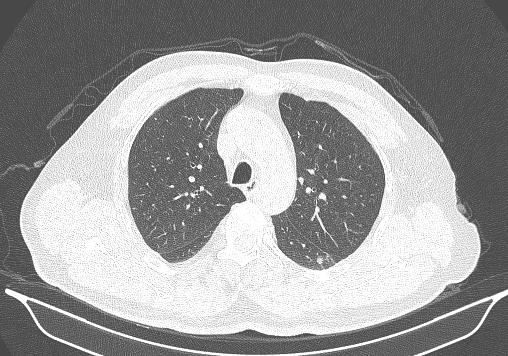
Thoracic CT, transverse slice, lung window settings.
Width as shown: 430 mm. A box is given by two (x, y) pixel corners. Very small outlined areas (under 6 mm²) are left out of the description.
- Findings: This slice shows a nodule in the left lung, surrounded by aerated lung, toward the back, about 10 x 8 mm. The tumor is larger on the slices below.
- Position: It lies within (316, 254)-(325, 264).